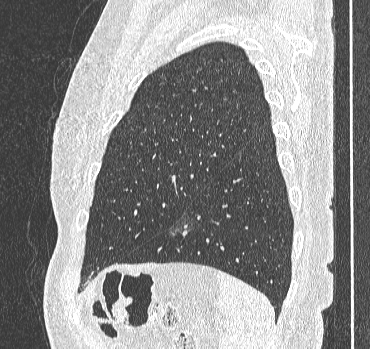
Thoracic CT, sagittal reformat of the left lung, lung window.
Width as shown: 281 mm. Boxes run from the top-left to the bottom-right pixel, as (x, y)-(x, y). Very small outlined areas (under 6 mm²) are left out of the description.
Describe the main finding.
This plane shows a nodule within the lower left lung, with aerated lung around it, about 28 by 13 mm. Suspicious for primary lung cancer.
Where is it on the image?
Its bounding box is (167, 215)-(198, 235).